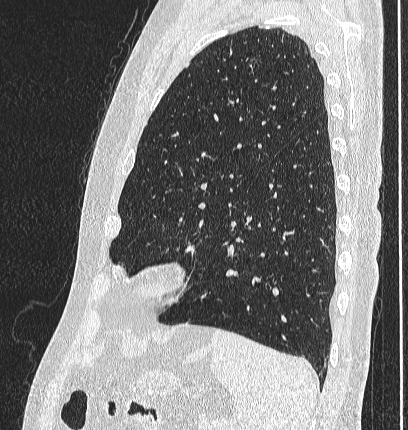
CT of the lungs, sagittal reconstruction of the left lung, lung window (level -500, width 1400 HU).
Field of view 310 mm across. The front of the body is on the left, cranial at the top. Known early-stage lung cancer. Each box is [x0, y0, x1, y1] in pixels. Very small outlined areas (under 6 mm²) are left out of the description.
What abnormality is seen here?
Two separate areas of tumor are outlined on this plane. The tumor lies in the upper left lung, surrounded by aerated lung. Part 1 measures about 12 by 9 mm. Part 2 measures about 5 x 3 mm. This is the known early-stage lung cancer.
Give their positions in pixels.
Part 1. Its bounding box is [247, 55, 260, 66]. Part 2. Its bounding box is [251, 70, 254, 75].